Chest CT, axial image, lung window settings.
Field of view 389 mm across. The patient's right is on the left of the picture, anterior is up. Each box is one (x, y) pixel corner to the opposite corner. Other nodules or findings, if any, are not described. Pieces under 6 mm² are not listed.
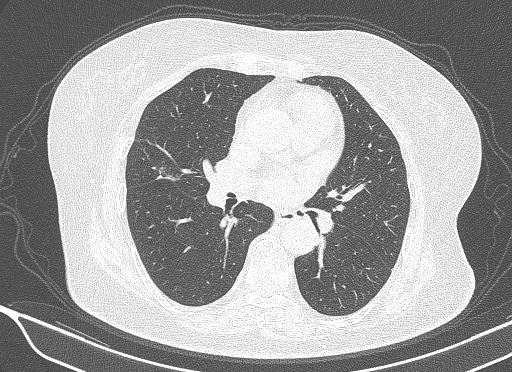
FINDINGS: This slice shows a nodule in the mid right lung, surrounded by aerated lung, about 18 by 12 mm. It lies within (158, 167) to (180, 181).
Conclusion: Primary lung cancer should be considered.